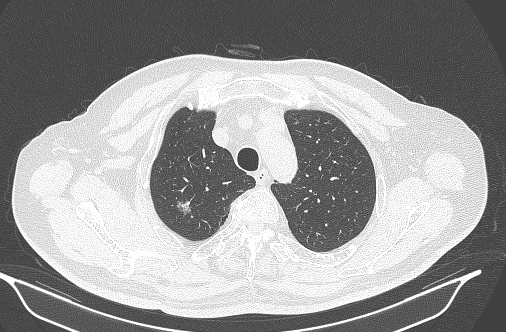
Thoracic CT, axial image at the level of the upper lung zones, lung window (level -650, width 1500 HU).
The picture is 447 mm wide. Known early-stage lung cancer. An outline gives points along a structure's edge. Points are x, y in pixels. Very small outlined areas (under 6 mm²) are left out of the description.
Findings: This slice shows a nodule within the upper right lung, with aerated lung around it, about 1.7 x 1.3 cm. Outline: 187,200 190,201 191,203 190,205 192,209 191,213 183,213 181,212 176,205 177,202 179,201 186,201.
Conclusion: In keeping with the known early-stage lung cancer.